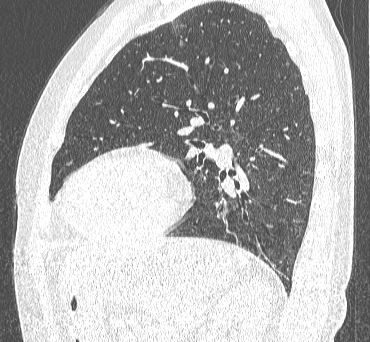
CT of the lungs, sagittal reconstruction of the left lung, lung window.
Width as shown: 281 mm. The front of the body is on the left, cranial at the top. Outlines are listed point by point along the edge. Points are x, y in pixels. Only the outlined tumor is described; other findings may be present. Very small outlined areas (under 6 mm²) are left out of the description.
Findings: Two separate areas of tumor are outlined on this plane. The tumor lies in the upper left lung, anteriorly. Part 1 measures about 14 by 11 mm. Part 2 measures about 11 by 7 mm. Part 1. Outline: 173,18 181,18 184,25 184,28 179,29 175,35 172,32. Part 2. Its outline runs through 181,36 185,37 184,48 178,48 177,46 177,43 180,41.
Summary: Concerning for primary lung cancer.